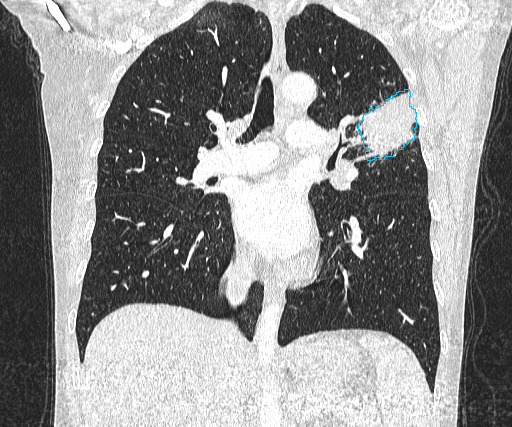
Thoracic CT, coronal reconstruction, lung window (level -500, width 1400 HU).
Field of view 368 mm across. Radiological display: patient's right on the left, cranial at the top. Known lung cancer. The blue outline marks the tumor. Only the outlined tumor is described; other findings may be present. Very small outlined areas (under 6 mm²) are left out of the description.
- Findings: Solid mass within the left lung, about 58 by 39 mm in this plane.
- Impression: This is the known lung cancer.